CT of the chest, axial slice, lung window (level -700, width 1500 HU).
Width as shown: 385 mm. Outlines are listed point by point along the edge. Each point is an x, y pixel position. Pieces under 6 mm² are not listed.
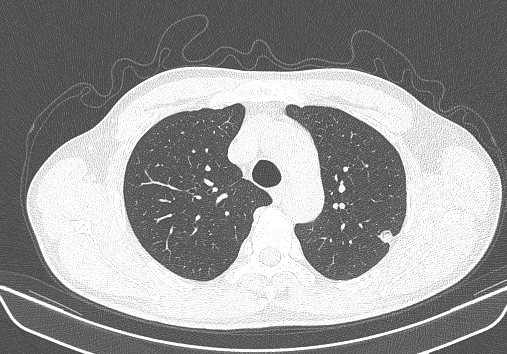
This slice shows a solid nodule in the upper left lung, toward the back, about 12 by 11 mm. Outline: 384,230 389,230 393,237 392,240 388,243 378,238 378,235 380,232. Suspicious for primary lung cancer.